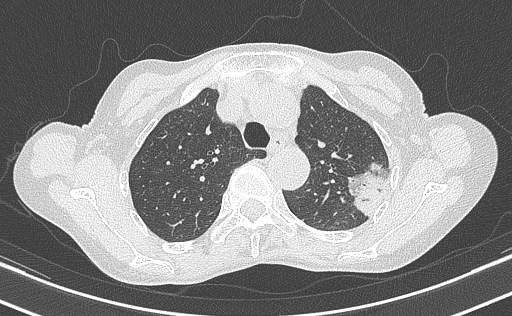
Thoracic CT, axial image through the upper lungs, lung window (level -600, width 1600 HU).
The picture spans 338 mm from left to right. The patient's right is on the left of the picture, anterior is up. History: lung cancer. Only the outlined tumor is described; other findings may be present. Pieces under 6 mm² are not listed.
- Findings: Solid mass in the upper left lung, about 3.5 x 2.8 cm in this plane.
- Impression: This is the known lung cancer.